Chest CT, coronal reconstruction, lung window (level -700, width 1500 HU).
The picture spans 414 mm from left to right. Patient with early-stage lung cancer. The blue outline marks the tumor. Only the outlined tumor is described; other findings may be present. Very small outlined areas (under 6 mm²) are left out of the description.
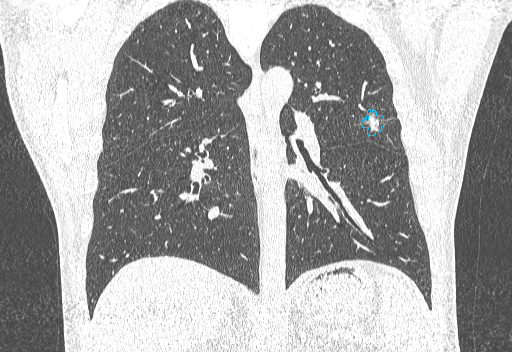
On this image: A nodule is seen within the mid left lung, with aerated lung around it; it measures about 20 by 18 mm here.
IMPRESSION: This is the known early-stage lung cancer.